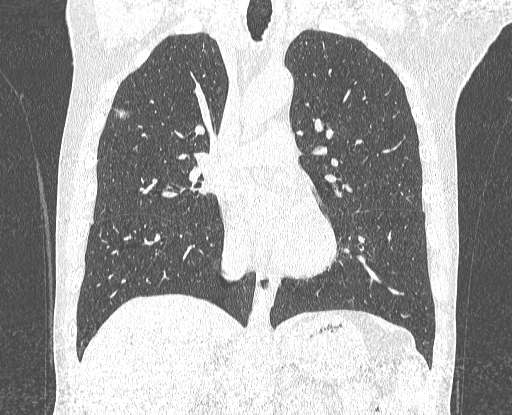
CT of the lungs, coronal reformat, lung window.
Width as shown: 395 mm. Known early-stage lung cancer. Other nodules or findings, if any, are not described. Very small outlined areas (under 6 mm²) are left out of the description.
Nodule within the right lung, with aerated lung around it, about 16 x 15 mm in this plane. In keeping with the known early-stage lung cancer.